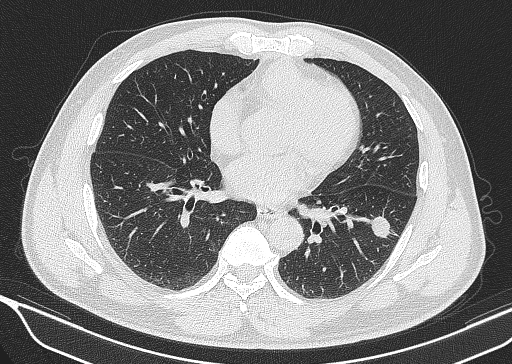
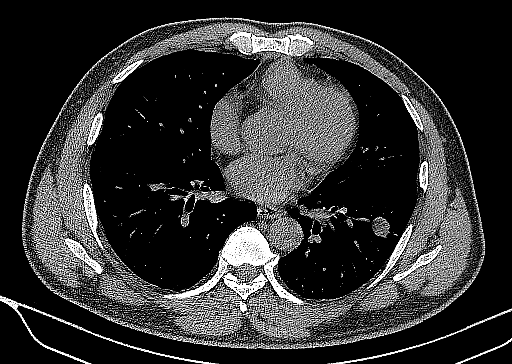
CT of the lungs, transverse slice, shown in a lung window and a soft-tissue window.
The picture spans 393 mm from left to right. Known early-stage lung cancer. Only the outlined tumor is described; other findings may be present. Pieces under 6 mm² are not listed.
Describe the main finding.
A solid nodule is seen in the lower left lung, surrounded by aerated lung, toward the back; it measures about 18 x 15 mm here. In keeping with the known early-stage lung cancer.